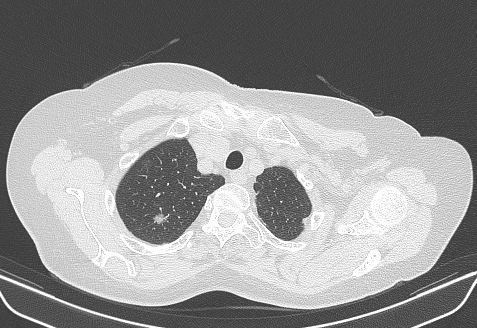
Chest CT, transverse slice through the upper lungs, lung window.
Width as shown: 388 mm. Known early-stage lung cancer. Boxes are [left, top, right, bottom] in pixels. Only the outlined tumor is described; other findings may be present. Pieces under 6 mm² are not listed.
A lesion is seen within the upper right lung, with aerated lung around it, toward the back; it measures about 13 x 11 mm here. This slice lies near the upper end of the tumor. Its bounding box is [154, 213, 168, 223].